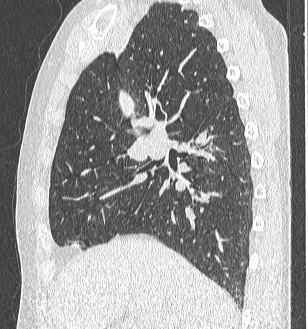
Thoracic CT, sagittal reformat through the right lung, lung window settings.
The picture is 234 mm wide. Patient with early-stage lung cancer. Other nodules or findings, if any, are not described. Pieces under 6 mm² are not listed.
Solid lesion within the mid right lung, posteriorly, about 26 x 23 mm in this plane. In keeping with the known early-stage lung cancer.